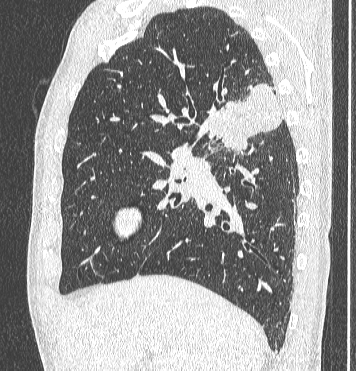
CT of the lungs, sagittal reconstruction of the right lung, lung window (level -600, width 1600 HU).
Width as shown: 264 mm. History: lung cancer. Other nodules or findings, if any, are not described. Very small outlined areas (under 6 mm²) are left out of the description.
FINDINGS: A solid mass is seen within the right lung, posteriorly; it measures about 5.7 x 4.2 cm here.
Conclusion: This is the known lung cancer.